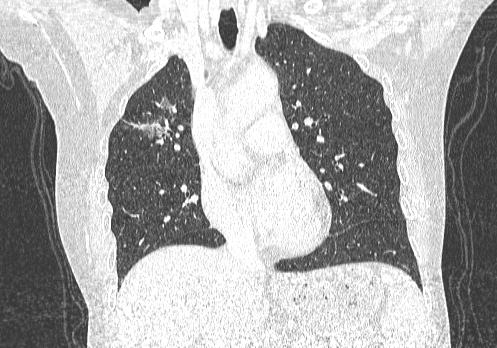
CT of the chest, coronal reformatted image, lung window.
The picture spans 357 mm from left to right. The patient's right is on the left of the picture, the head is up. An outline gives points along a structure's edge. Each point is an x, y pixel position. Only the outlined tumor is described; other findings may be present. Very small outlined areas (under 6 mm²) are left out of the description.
- Findings: A mass is seen within the mid right lung, with aerated lung around it; it measures about 36 by 29 mm here.
- Position: (162, 95) (173, 103) (173, 113) (169, 114) (171, 124) (160, 140) (148, 140) (143, 133) (130, 127) (129, 122) (131, 124) (136, 121) (138, 124) (140, 121) (147, 121) (153, 114) (161, 113) (163, 109) (158, 108) (157, 103).
- Impression: Primary lung cancer should be considered.